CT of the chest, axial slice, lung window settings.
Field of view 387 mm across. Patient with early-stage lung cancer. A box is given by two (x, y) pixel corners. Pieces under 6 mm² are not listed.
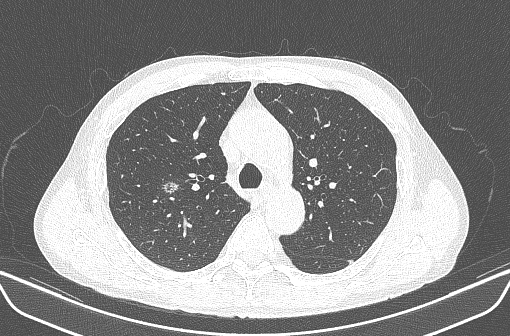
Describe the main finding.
Nodule in the right lung, surrounded by aerated lung, about 1.4 x 1.1 cm in this plane. This is the known early-stage lung cancer.
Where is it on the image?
Its bounding box is (162, 181)-(179, 193).